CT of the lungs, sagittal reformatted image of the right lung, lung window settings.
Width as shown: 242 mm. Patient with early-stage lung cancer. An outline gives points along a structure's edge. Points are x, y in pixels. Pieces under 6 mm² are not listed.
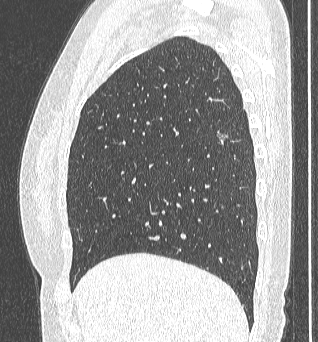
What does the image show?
This plane shows a nodule in the mid right lung, surrounded by aerated lung, toward the back, about 1.3 x 1.0 cm. In keeping with the known early-stage lung cancer.
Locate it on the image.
Its outline runs through 220,132 229,132 229,137 227,138 226,145 224,146 220,145 220,141 217,139 217,136.